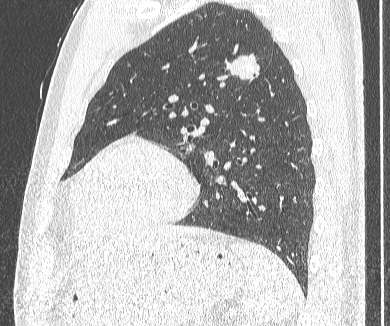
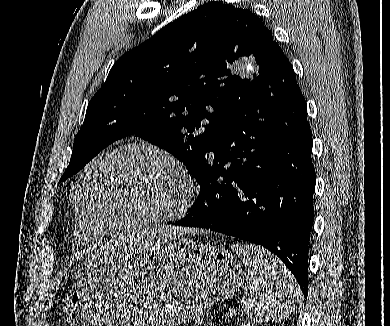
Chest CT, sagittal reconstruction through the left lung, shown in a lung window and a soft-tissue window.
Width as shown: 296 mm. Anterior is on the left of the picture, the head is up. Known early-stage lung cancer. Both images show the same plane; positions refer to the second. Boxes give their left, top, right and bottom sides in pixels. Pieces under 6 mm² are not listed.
Description: There is a solid lesion in the upper left lung, surrounded by aerated lung, toward the back, measuring about 2.6 x 2.3 cm on this plane. It has a median density of about 15 HU. It lies within left=226, top=54, right=259, bottom=82.
IMPRESSION: In keeping with the known early-stage lung cancer.